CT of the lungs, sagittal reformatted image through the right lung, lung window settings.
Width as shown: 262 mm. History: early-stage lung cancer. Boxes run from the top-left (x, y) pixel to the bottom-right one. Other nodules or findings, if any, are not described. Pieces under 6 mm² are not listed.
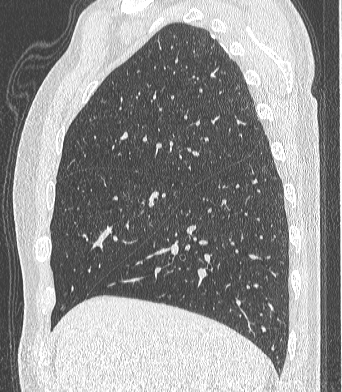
FINDINGS: A nodule is seen in the mid right lung, surrounded by aerated lung, toward the back; it measures about 8 x 5 mm here. Only the margin of the tumor lies in this plane. It lies within (261, 165) to (266, 173).